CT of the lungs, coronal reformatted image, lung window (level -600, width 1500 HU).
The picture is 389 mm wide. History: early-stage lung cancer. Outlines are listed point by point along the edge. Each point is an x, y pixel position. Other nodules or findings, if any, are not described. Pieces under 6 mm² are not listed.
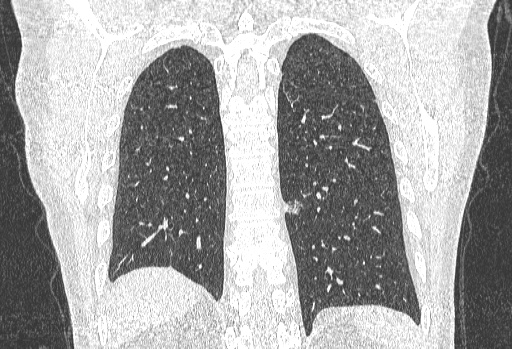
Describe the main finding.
A nodule is seen within the lower left lung; it measures about 14 x 13 mm here. This is the known early-stage lung cancer.
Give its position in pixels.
Its edge follows 297,199 302,207 302,212 289,212 286,210 286,204 288,201.